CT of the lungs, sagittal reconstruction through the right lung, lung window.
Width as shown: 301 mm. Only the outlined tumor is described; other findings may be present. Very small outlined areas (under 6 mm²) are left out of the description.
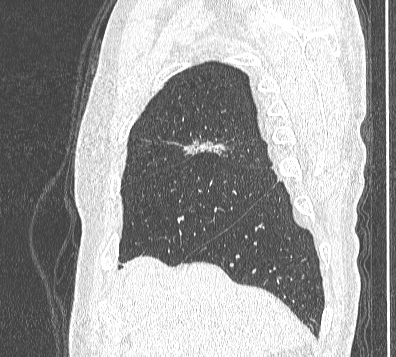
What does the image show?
There is a mass within the mid right lung, with aerated lung around it, measuring about 3.2 x 1.7 cm on this plane. Suspicious for primary lung cancer.